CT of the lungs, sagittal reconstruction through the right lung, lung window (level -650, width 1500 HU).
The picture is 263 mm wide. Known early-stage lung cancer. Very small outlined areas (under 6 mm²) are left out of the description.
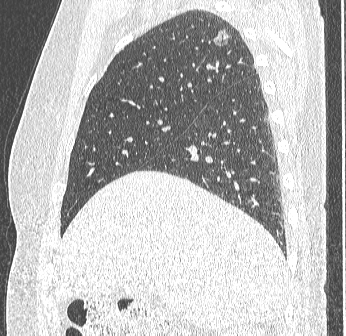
- Findings: A nodule is seen in the upper right lung, surrounded by aerated lung, posteriorly; it measures about 15 by 13 mm here.
- Impression: In keeping with the known early-stage lung cancer.